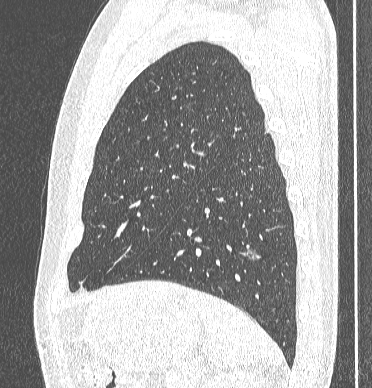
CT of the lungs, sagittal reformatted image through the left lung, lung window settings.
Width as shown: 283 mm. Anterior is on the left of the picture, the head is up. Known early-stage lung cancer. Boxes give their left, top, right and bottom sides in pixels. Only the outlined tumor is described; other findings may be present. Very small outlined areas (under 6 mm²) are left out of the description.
Description: Nodule within the lower left lung, with aerated lung around it, toward the back, about 15 x 11 mm in this plane. Position: left=244, top=247, right=259, bottom=262.
Summary: This is the known early-stage lung cancer.